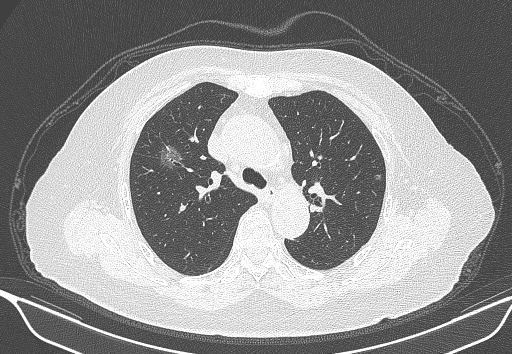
CT of the chest, axial image, lung window (level -650, width 1500 HU).
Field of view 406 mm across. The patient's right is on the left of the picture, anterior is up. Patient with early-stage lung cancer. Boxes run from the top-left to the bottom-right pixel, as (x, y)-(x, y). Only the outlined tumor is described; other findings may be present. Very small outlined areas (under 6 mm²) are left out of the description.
There is a nodule within the upper right lung, with aerated lung around it, measuring about 2.2 x 1.7 cm on this slice. Its bounding box is (159, 145)-(183, 170). In keeping with the known early-stage lung cancer.